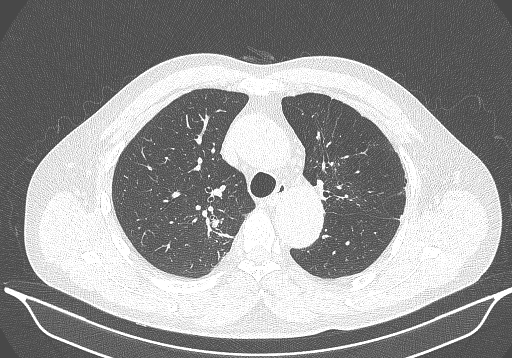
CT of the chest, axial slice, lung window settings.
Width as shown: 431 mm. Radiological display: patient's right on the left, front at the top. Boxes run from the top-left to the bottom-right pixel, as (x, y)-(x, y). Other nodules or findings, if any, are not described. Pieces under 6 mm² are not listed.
{"findings": "This slice shows a lesion in the upper right lung, posteriorly, about 13 x 8 mm. The tumor is larger on the slices above.", "position": "Its bounding box is (207, 220)-(221, 229)."}